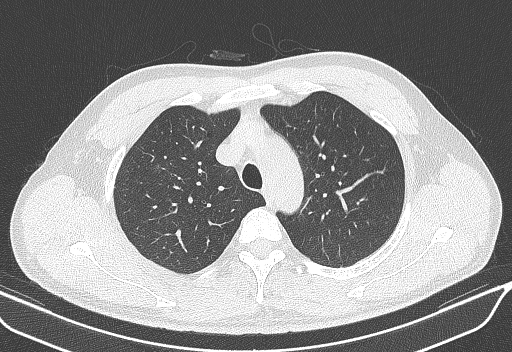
CT of the chest, transverse slice at the level of the upper lung zones, lung window settings.
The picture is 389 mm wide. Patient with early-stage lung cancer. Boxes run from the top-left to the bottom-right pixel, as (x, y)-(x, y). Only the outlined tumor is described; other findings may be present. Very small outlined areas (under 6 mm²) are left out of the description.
On this image: Nodule within the upper right lung, with aerated lung around it, about 11 x 9 mm in this plane. The tumor is larger on the slices above. Its bounding box is (156, 164)-(170, 175).